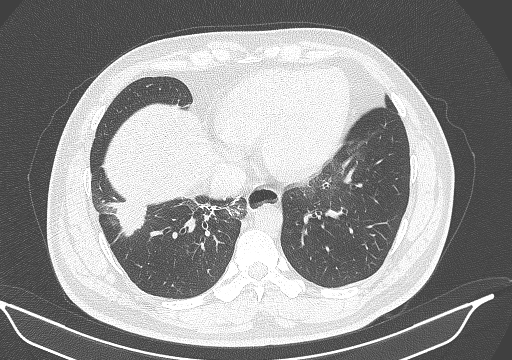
CT of the lungs, axial slice at the level of the lower lung zones, lung window settings.
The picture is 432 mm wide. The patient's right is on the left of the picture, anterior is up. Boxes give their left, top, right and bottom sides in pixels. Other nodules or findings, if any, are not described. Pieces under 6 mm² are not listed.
- Findings: This slice shows a solid mass in the lower right lung, about 3.3 x 2.8 cm.
- Position: It lies within left=114, top=200, right=145, bottom=236.
- Impression: Concerning for primary lung cancer.